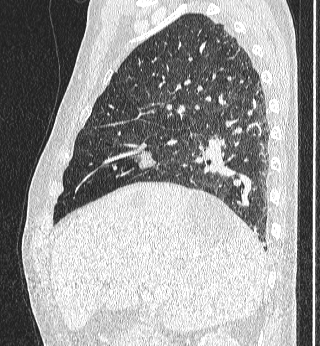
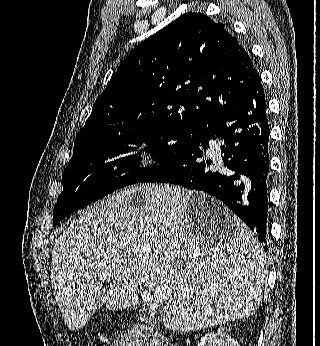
Chest CT, sagittal reformat of the right lung, lung window, then mediastinal window.
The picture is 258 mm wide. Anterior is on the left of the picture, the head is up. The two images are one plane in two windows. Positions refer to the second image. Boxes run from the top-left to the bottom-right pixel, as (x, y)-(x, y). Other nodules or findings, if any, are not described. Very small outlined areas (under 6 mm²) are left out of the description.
A solid nodule is seen within the lower right lung, with aerated lung around it; it measures about 19 by 16 mm here. Its bounding box is (136, 149)-(156, 169). Suspicious for primary lung cancer.